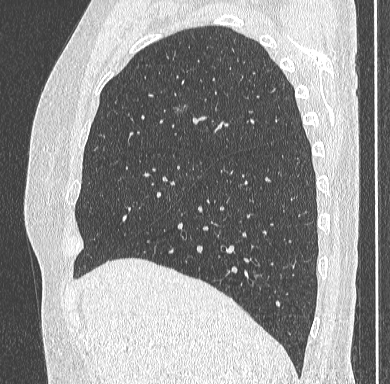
Thoracic CT, sagittal reformat of the right lung, lung window (level -600, width 1600 HU).
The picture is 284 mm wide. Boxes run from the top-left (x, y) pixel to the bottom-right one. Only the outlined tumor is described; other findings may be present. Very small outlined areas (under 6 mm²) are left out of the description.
This plane shows a nodule in the right lung, surrounded by aerated lung, about 1.3 x 1.0 cm. Only the margin of the tumor lies in this plane. Position: (173, 104) to (188, 116).